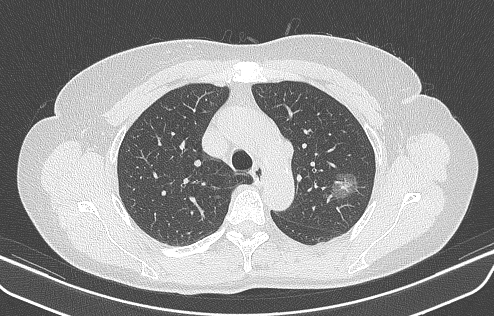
Chest CT, axial image, lung window.
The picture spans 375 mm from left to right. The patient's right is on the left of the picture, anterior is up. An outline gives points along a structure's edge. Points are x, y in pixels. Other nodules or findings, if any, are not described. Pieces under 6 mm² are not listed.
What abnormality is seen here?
This slice shows a nodule within the upper left lung, with aerated lung around it, about 22 by 20 mm. Primary lung cancer should be considered.
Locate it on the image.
Its outline runs through (341, 173) (352, 174) (355, 177) (356, 190) (353, 194) (340, 198) (332, 192) (332, 189) (336, 176).